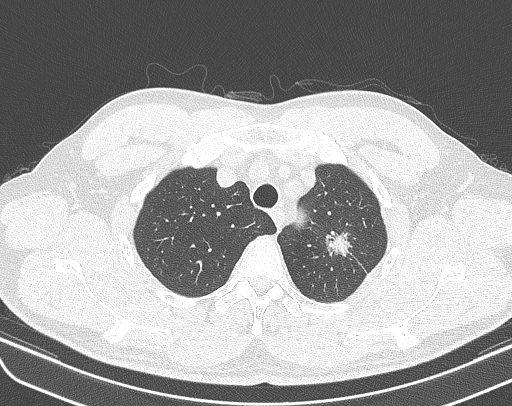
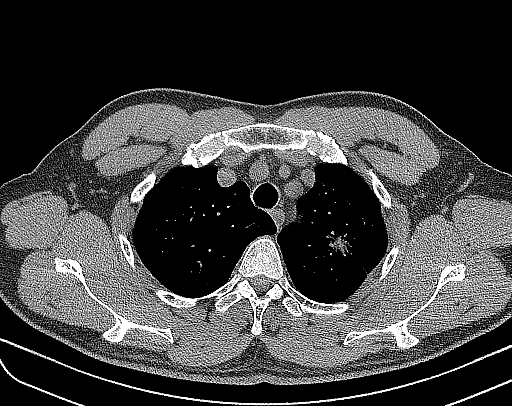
Chest CT, axial slice at the level of the upper lung zones, shown in a lung window and a soft-tissue window.
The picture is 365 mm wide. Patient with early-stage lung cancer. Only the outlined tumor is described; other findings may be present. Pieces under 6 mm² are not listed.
Findings: A nodule is seen in the upper left lung, surrounded by aerated lung; it measures about 21 x 21 mm here.
IMPRESSION: This is the known early-stage lung cancer.